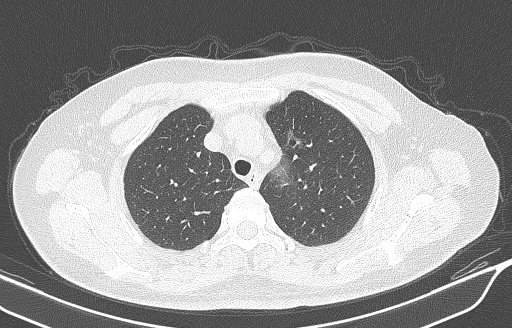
Chest CT, axial image, lung window.
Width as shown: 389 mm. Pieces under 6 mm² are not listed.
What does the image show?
A nodule is seen in the upper left lung; it measures about 26 by 18 mm here. Primary lung cancer should be considered.